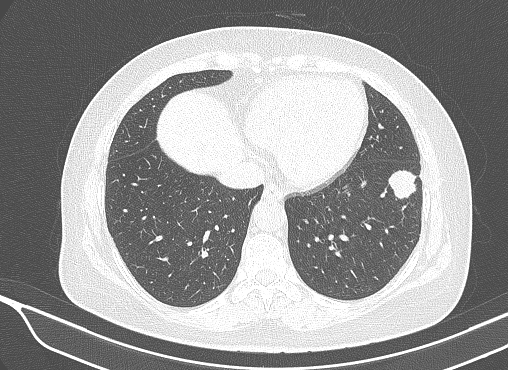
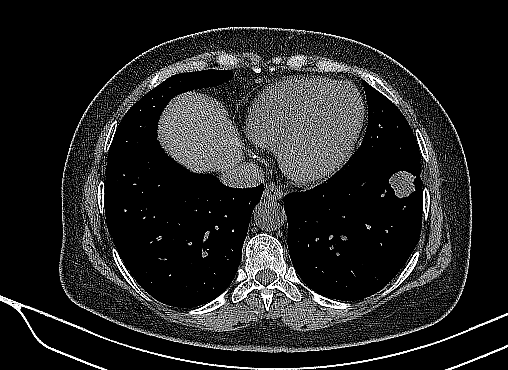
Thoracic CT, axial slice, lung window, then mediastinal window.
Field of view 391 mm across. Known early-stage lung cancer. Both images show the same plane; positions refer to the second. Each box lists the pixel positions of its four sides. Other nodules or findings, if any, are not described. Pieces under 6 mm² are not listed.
This slice shows a solid nodule in the lower left lung, surrounded by aerated lung, about 23 x 23 mm. It has a median attenuation of about 20 HU. Location on the image: left=388, top=170, right=416, bottom=199. This is the known early-stage lung cancer.